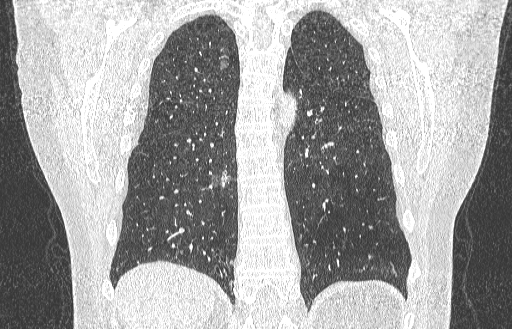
CT of the lungs, coronal reformat, lung window settings.
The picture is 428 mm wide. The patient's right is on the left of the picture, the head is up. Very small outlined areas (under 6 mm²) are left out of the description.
{"findings": "A nodule is seen within the right lung; it measures about 23 x 17 mm here.", "impression": "Concerning for primary lung cancer."}